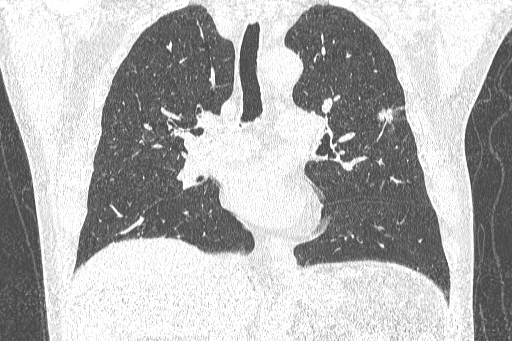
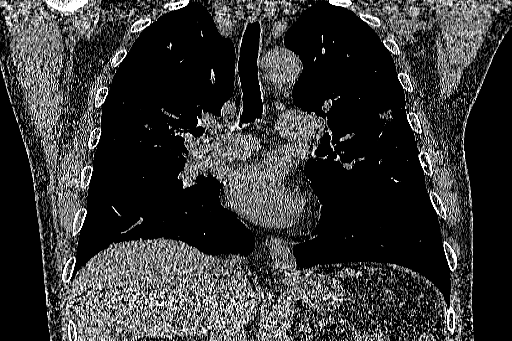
CT of the chest, coronal reformatted image, shown in a lung window and a soft-tissue window.
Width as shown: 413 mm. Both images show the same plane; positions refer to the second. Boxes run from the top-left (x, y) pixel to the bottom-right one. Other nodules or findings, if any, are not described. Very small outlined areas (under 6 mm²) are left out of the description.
FINDINGS: Solid nodule in the left lung, surrounded by aerated lung, about 16 by 14 mm in this plane. Location on the image: (377, 107) to (393, 125).
Summary: Primary lung cancer should be considered.